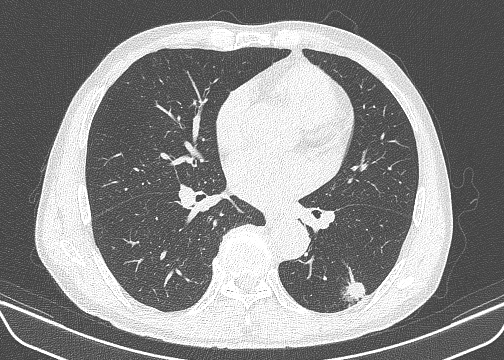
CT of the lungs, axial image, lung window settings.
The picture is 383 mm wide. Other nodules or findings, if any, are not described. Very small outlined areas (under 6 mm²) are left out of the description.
There is a solid nodule in the mid left lung, posteriorly, measuring about 2.2 x 1.9 cm on this slice. Primary lung cancer should be considered.